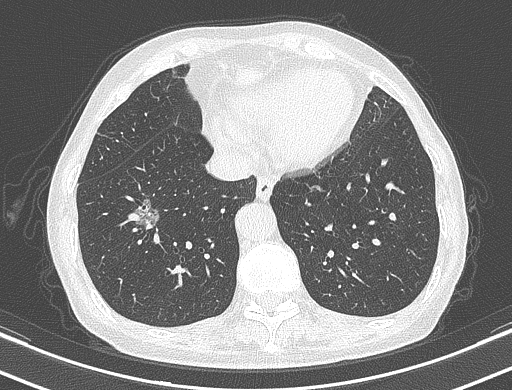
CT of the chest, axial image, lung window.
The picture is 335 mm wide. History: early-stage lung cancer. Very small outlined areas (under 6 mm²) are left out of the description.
Description: Nodule within the lower right lung, with aerated lung around it, about 21 by 19 mm in this plane.
Summary: This is the known early-stage lung cancer.